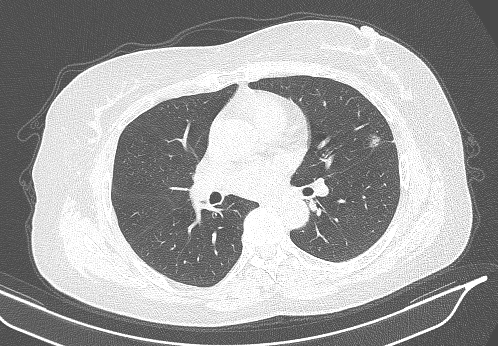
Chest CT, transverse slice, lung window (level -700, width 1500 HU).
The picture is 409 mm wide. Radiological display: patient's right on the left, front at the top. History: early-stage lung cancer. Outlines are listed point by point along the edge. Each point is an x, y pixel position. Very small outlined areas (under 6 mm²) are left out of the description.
Findings: This slice shows a nodule within the mid left lung, with aerated lung around it, about 1.2 x 1.2 cm. Its outline runs through (373, 133) (379, 136) (380, 142) (379, 144) (372, 147) (368, 143) (369, 141) (367, 137) (368, 135) (369, 136).
Impression: In keeping with the known early-stage lung cancer.